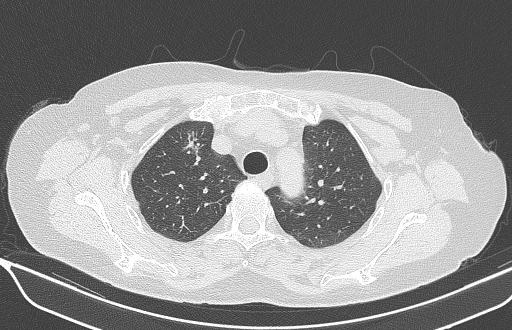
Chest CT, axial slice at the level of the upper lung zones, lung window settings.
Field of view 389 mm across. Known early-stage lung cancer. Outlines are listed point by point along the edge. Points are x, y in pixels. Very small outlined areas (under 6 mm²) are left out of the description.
Description: There is a nodule within the upper right lung, with aerated lung around it, toward the front, measuring about 22 by 15 mm on this slice. Outline: (190, 129) (193, 129) (195, 131) (195, 138) (202, 145) (200, 154) (195, 156) (188, 154) (187, 151) (183, 148) (185, 145) (184, 141) (187, 138) (186, 134).
IMPRESSION: This is the known early-stage lung cancer.